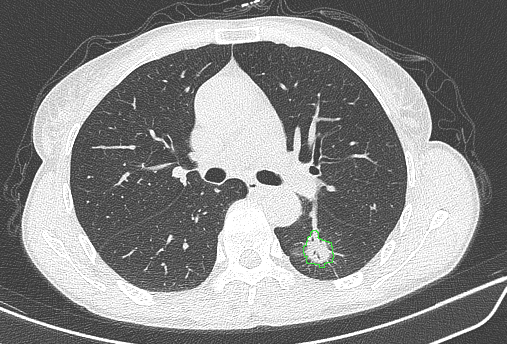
CT of the chest, axial image, lung window.
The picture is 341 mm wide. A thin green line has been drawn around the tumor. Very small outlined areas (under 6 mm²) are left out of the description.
There is a solid nodule in the mid left lung, surrounded by aerated lung, posteriorly, measuring about 2.5 x 1.9 cm on this slice. Suspicious for primary lung cancer.